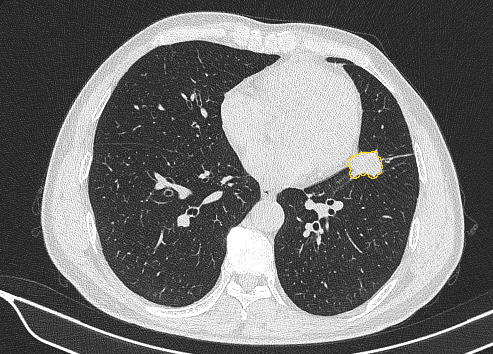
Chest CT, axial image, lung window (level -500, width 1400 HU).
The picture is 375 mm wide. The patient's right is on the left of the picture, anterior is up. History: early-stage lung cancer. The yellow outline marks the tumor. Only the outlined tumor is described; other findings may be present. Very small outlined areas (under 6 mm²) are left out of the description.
- Findings: A solid nodule is seen in the left lung; it measures about 26 by 23 mm here.
- Impression: In keeping with the known early-stage lung cancer.